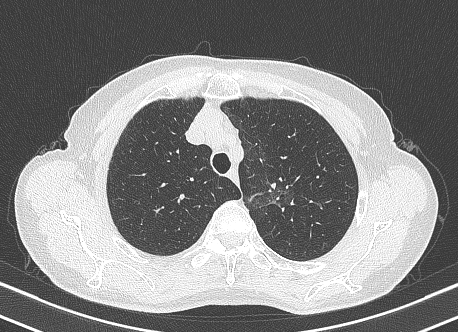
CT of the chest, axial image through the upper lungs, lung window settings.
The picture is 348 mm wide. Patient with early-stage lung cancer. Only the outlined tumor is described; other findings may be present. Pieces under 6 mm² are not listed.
On this image: There is a mass within the upper left lung, measuring about 34 x 18 mm on this slice.
Impression: This is the known early-stage lung cancer.